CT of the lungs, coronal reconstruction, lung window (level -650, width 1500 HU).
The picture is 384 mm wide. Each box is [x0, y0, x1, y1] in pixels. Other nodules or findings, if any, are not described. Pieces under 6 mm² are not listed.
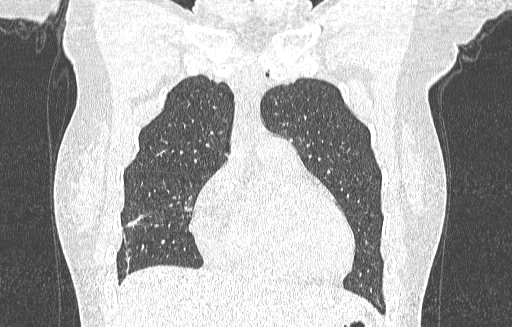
Findings: This plane shows a nodule within the lower right lung, with aerated lung around it, about 5 x 3 mm. Only the margin of the tumor lies in this plane. Location on the image: [129, 223, 132, 228].